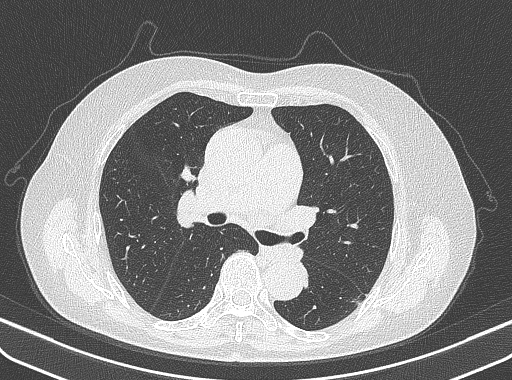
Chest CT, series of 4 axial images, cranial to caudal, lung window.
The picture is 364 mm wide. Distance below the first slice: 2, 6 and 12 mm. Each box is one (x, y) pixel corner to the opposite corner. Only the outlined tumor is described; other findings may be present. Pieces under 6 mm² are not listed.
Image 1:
This slice shows a nodule within the mid left lung, toward the back, about 12 x 8 mm. Position: (352, 294) to (366, 304).
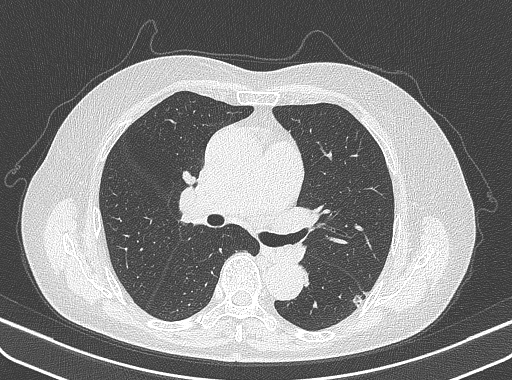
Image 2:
At this level it is about 12 x 10 mm. Its bounding box is (352, 293) to (366, 305).
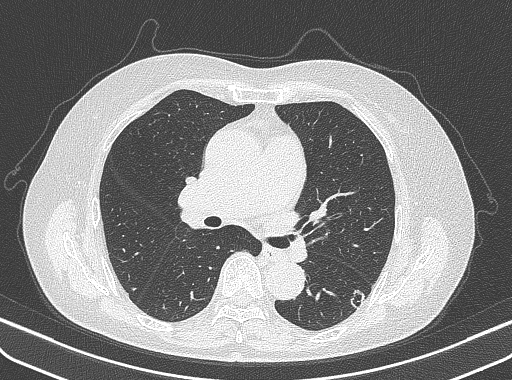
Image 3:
The nodule measures about 15 by 12 mm here. Its bounding box is (351, 289) to (365, 308).
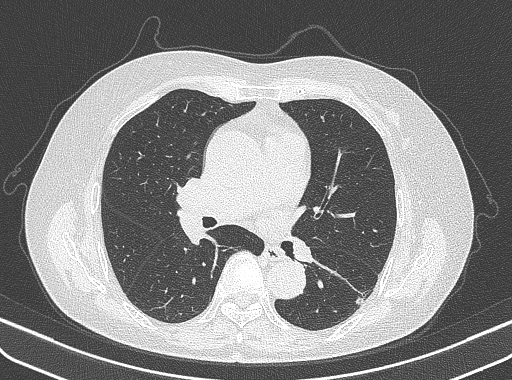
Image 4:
The nodule measures about 9 x 9 mm here. It lies within (355, 296) to (364, 305).
Impression: Nodule measuring 15 x 12 mm on its widest slice and 13 mm from top to bottom, volume about 1.1 mL. Concerning for primary lung cancer.